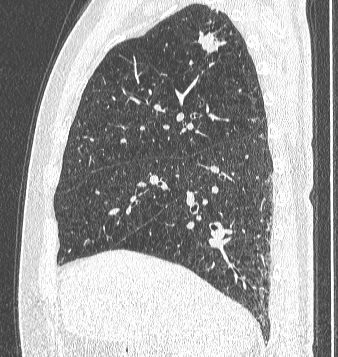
Thoracic CT, sagittal reformatted image through the right lung, lung window.
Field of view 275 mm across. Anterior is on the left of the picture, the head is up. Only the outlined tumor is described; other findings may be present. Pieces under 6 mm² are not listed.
- Findings: There is a solid nodule in the upper right lung, surrounded by aerated lung, measuring about 23 x 18 mm on this plane.
- Impression: Concerning for primary lung cancer.